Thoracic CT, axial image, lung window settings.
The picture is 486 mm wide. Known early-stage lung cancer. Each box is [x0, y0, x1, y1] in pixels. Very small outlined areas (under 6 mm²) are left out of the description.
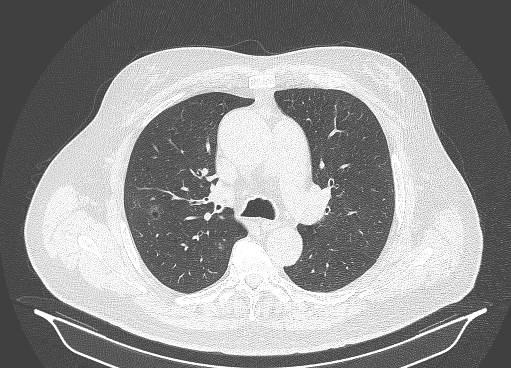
Findings: This slice shows a nodule within the right lung, with aerated lung around it, about 10 by 8 mm. The tumor is larger on the slices above. Its bounding box is [134, 200, 143, 206].